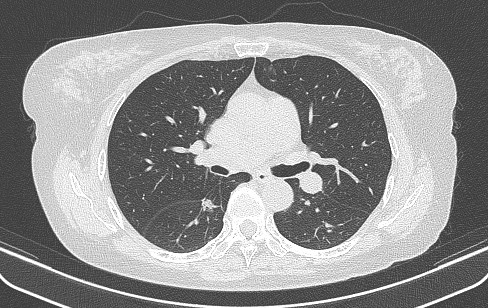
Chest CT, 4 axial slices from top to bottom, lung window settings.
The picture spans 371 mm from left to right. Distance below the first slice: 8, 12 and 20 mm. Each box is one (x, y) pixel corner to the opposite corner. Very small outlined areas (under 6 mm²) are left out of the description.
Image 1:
Lesion within the mid right lung, posteriorly, about 14 x 12 mm in this plane. The tumor is larger on the slices below. Location on the image: (198, 198) to (213, 212).
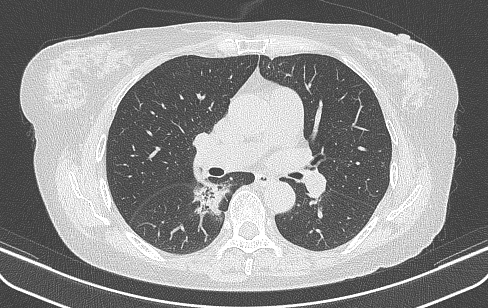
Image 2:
At this level it is about 30 by 26 mm.
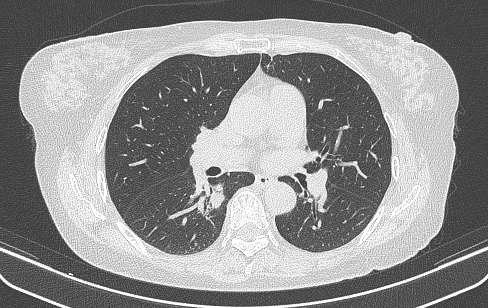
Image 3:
It measures about 2.8 x 2.3 cm on this slice.
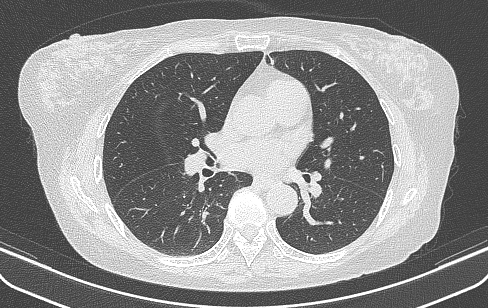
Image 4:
At this level it is about 10 by 7 mm. This slice lies near the lower end of the tumor. It lies within (203, 194) to (215, 201).
Impression: The solid mass measures 30 by 26 mm at its widest and spans 25 mm craniocaudally. Primary lung cancer should be considered.